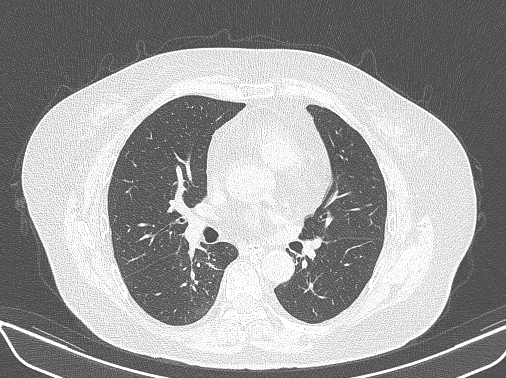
Thoracic CT, axial slice, lung window settings.
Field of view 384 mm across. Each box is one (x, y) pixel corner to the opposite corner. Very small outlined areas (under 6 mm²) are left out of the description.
There is a lesion in the mid right lung, posteriorly, measuring about 5 x 2 mm on this slice. The tumor is larger on the slices below. Its bounding box is (209, 264) to (214, 266).